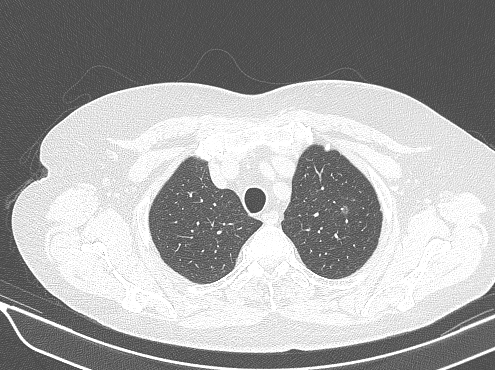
Chest CT, axial slice through the upper lungs, lung window settings.
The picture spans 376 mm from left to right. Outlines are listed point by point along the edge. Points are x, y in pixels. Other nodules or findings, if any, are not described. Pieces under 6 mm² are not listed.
This slice shows a nodule in the upper left lung, surrounded by aerated lung, about 14 x 8 mm. Its edge follows 349,199 353,200 352,204 353,207 351,209 349,208 347,214 344,215 342,214 340,209 343,205 347,206 349,205 348,203. Suspicious for primary lung cancer.